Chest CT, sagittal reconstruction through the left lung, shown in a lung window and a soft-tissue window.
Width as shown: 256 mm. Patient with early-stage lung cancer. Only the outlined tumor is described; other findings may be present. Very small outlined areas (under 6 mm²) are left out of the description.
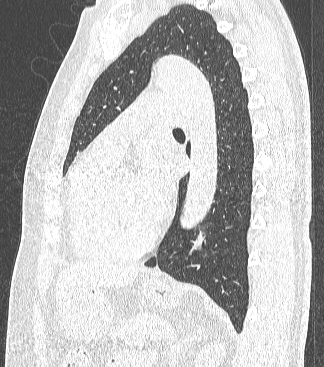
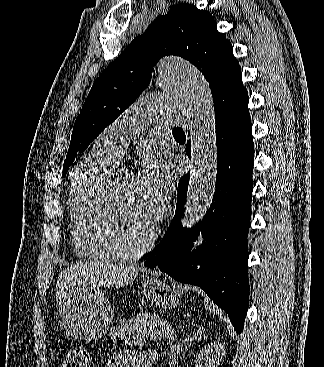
There is a solid nodule within the lower left lung, with aerated lung around it, measuring about 1.8 x 1.2 cm on this plane. In keeping with the known early-stage lung cancer.